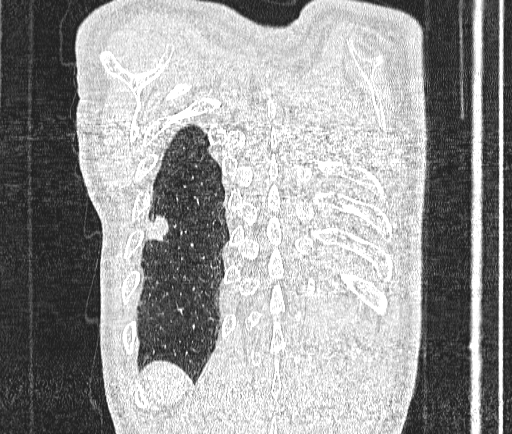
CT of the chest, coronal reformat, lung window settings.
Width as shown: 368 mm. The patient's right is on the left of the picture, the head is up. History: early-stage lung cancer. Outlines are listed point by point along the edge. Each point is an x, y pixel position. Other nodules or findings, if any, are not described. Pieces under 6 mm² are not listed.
Solid nodule in the right lung, about 20 by 20 mm in this plane. Its edge follows (159, 216) (162, 218) (163, 217) (166, 218) (170, 224) (164, 240) (157, 241) (152, 240) (147, 236) (146, 221) (151, 217) (155, 217) (157, 220). In keeping with the known early-stage lung cancer.